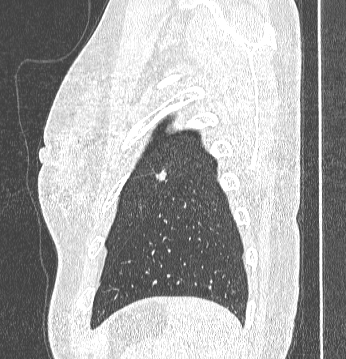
CT of the chest, sagittal reformatted image of the left lung, lung window settings.
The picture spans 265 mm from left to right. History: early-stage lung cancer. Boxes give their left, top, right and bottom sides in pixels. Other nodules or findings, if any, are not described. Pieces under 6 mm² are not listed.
A nodule is seen within the mid left lung, with aerated lung around it; it measures about 11 x 8 mm here. Position: left=156, top=170, right=165, bottom=182. In keeping with the known early-stage lung cancer.